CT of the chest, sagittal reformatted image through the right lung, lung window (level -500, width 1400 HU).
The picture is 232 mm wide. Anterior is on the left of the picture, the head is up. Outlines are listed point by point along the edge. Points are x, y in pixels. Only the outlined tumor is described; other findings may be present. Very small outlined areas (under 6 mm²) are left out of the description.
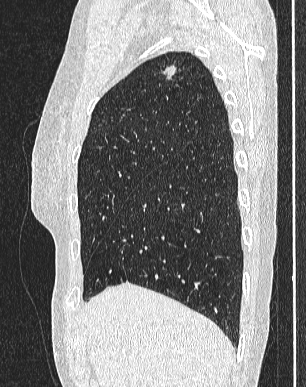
- Findings: This plane shows a solid nodule within the upper right lung, with aerated lung around it, about 15 x 11 mm.
- Position: Its edge follows 171,64 176,64 175,77 173,77 171,81 168,81 167,75 163,73 163,70 167,66 170,66.
- Impression: Primary lung cancer should be considered.